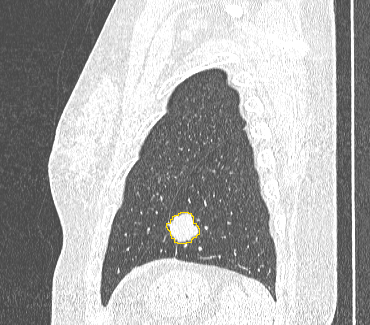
Chest CT, sagittal reformat through the left lung, lung window settings.
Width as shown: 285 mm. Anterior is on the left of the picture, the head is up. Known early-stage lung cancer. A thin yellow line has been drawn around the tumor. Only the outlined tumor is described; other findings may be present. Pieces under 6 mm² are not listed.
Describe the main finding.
A solid nodule is seen within the lower left lung, with aerated lung around it; it measures about 26 x 24 mm here. In keeping with the known early-stage lung cancer.